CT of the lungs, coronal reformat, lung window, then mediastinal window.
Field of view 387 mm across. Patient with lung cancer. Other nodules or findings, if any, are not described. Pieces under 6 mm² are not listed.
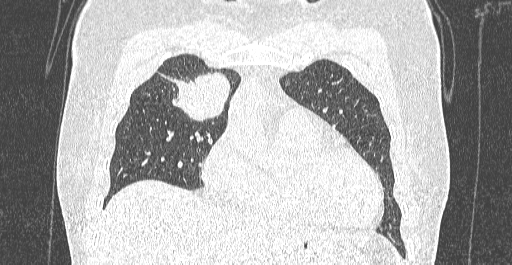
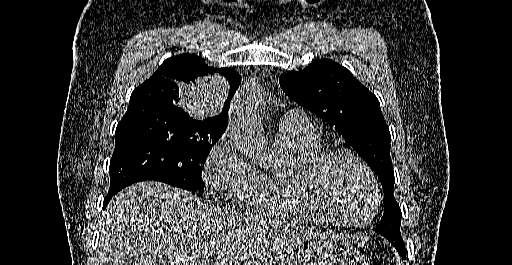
On this image: There is a solid mass in the mid right lung, measuring about 44 x 37 mm on this plane. It has a median attenuation of about 35 HU.
IMPRESSION: In keeping with the known lung cancer.